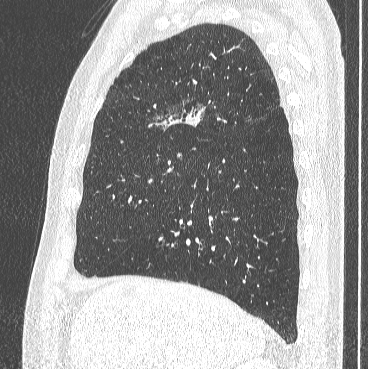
Thoracic CT, sagittal reconstruction of the right lung, lung window settings.
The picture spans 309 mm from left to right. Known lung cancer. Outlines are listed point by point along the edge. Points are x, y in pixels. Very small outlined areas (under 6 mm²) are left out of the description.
There is a mass in the right lung, surrounded by aerated lung, measuring about 47 by 27 mm on this plane. Its outline runs through 187,96 190,96 205,106 203,113 204,119 200,125 193,126 191,123 182,122 175,123 170,128 169,126 165,126 164,128 155,126 152,119 155,112 160,110 168,111 174,105 181,105. This is the known lung cancer.